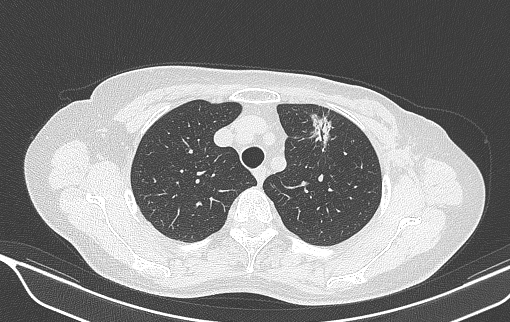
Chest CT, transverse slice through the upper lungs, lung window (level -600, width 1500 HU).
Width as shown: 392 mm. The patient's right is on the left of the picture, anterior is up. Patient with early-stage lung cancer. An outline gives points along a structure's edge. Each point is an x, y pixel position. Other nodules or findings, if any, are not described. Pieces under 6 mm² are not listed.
On this image: Nodule within the upper left lung, with aerated lung around it, anteriorly, about 29 by 20 mm in this plane. Outline: 321,112 325,112 327,119 333,125 333,128 331,130 332,131 331,141 326,147 323,146 319,142 315,141 311,137 311,134 313,132 312,125 313,123 310,120 311,118 310,116 313,113 317,115 320,114.
Impression: In keeping with the known early-stage lung cancer.